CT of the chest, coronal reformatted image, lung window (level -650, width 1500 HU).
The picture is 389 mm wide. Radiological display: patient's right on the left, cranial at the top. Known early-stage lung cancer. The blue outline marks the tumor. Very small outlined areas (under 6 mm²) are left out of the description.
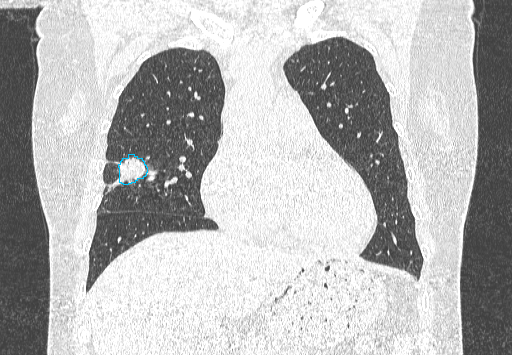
Solid nodule in the mid right lung, surrounded by aerated lung, about 24 by 21 mm in this plane. In keeping with the known early-stage lung cancer.